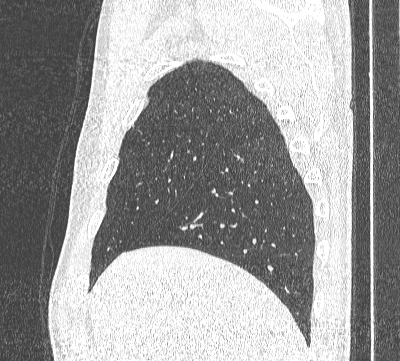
Chest CT, sagittal reformat of the right lung, lung window (level -650, width 1500 HU).
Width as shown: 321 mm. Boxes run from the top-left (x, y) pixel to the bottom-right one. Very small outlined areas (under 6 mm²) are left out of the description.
FINDINGS: This plane shows a nodule within the mid right lung, with aerated lung around it, about 9 by 4 mm. This plane passes near the tumor's edge. It lies within (237, 154) to (242, 163).